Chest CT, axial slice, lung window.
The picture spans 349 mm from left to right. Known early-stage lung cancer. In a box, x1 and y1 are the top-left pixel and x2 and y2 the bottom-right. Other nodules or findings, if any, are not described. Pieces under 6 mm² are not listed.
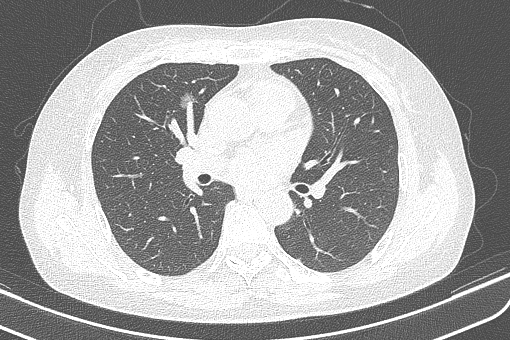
Nodule in the mid right lung, surrounded by aerated lung, anteriorly, about 12 by 10 mm in this plane. It lies within x1=180 y1=93 x2=195 y2=108. In keeping with the known early-stage lung cancer.